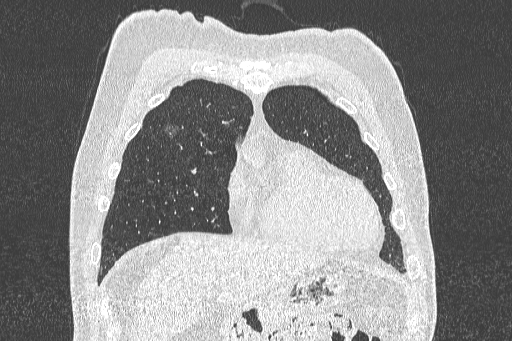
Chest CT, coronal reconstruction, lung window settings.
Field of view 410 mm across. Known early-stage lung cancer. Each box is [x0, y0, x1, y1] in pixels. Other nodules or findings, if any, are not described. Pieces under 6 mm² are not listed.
Findings: A nodule is seen in the mid right lung, surrounded by aerated lung; it measures about 1.5 x 1.2 cm here. It lies within [166, 120, 179, 136].
Conclusion: This is the known early-stage lung cancer.